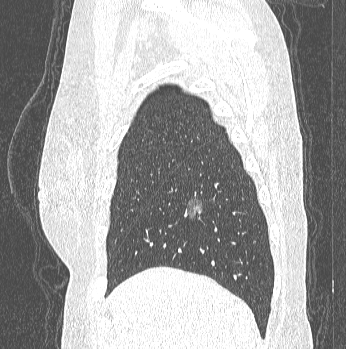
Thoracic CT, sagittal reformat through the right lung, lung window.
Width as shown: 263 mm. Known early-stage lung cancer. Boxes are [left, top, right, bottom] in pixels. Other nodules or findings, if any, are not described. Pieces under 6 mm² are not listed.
{"findings": "Nodule within the lower right lung, with aerated lung around it, about 2.0 x 1.4 cm in this plane.", "position": "[187, 197, 202, 220].", "impression": "This is the known early-stage lung cancer."}